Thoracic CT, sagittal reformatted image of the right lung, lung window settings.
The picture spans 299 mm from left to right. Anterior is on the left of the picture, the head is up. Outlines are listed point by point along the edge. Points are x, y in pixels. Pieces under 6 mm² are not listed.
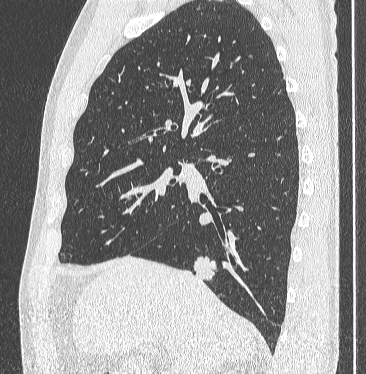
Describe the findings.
This plane shows a solid lesion within the lower right lung, about 22 by 20 mm. Primary lung cancer should be considered.
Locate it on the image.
Its edge follows 200,255 202,256 208,255 210,256 211,260 215,261 216,265 215,275 212,276 210,279 203,279 201,276 200,277 197,276 194,271 193,265 195,261 198,259 198,256.